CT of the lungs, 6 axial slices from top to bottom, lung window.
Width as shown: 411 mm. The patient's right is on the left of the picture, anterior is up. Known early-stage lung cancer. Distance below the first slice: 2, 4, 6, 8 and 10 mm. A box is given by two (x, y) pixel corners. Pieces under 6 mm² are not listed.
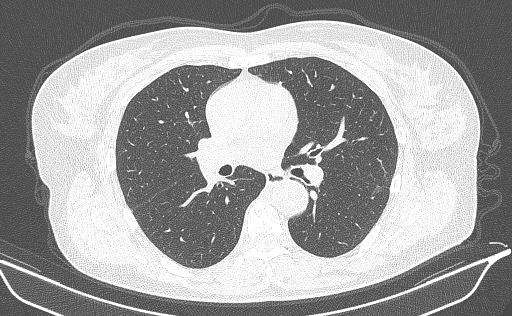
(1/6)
Nodule within the mid left lung, with aerated lung around it, about 11 by 10 mm in this plane. Location on the image: (373, 184)-(383, 196).
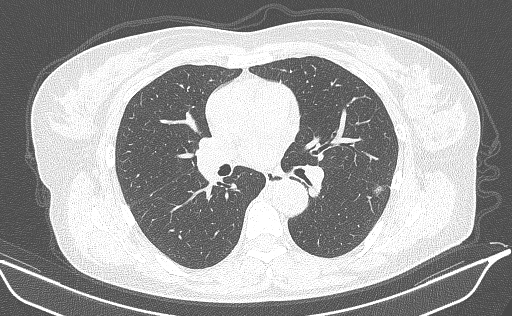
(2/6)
At this level it is about 14 x 11 mm. Position: (371, 184)-(385, 198).
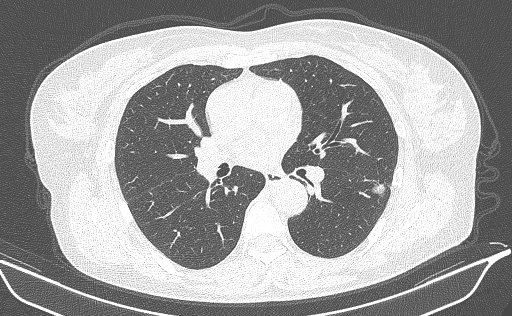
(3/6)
At this level it is about 1.5 x 1.4 cm. It lies within (371, 182)-(388, 198).
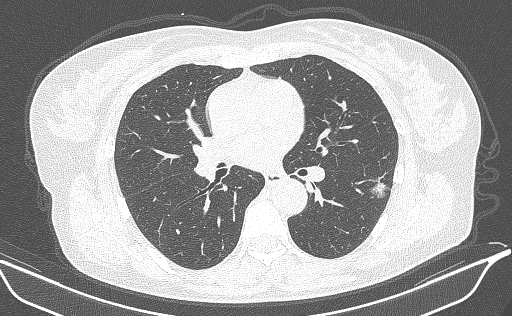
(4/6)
It measures about 16 x 14 mm on this slice.
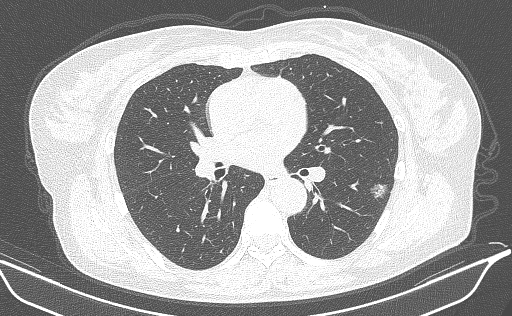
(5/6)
The nodule measures about 16 x 14 mm here.
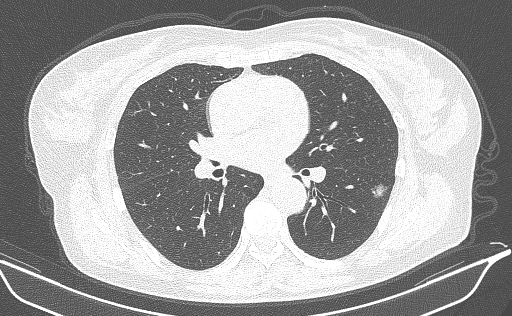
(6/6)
It measures about 12 x 11 mm on this slice. It lies within (371, 185)-(383, 199).
IMPRESSION: Nodule measuring 1.6 x 1.4 cm on its widest slice and 15 mm from top to bottom, volume about 1.5 mL. In keeping with the known early-stage lung cancer.